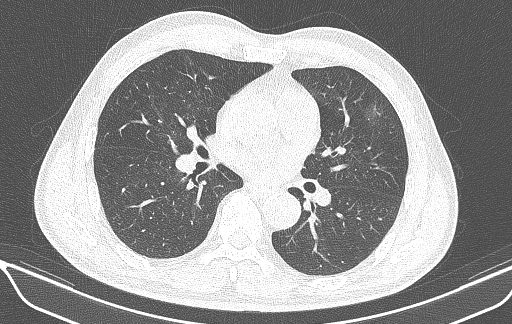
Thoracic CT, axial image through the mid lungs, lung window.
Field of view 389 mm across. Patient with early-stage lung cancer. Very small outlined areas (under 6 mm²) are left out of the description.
Findings: A nodule is seen in the mid left lung, surrounded by aerated lung, toward the front; it measures about 24 x 15 mm here.
Summary: In keeping with the known early-stage lung cancer.